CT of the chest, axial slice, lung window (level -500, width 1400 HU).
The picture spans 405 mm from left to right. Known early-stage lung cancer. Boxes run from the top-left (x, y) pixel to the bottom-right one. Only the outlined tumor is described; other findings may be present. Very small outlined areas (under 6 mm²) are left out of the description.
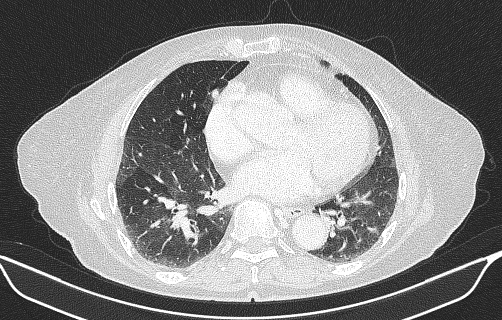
FINDINGS: Nodule in the lower right lung, surrounded by aerated lung, about 7 x 5 mm in this plane. This slice lies near the lower end of the tumor. Location on the image: (185, 137) to (189, 144).